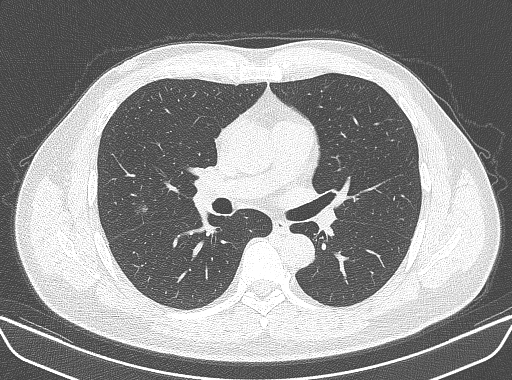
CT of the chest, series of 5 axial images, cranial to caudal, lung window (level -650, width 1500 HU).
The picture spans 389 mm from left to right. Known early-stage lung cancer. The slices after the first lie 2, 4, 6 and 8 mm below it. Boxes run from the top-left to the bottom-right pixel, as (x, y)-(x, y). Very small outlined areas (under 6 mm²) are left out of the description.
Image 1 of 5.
A nodule is seen in the mid right lung, surrounded by aerated lung; it measures about 11 x 10 mm here. Location on the image: (136, 202)-(148, 214).
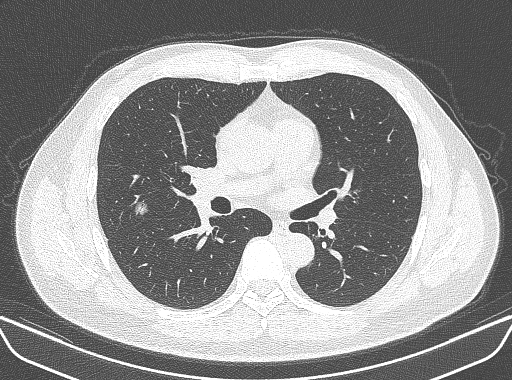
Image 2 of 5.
At this level it is about 12 by 11 mm. Location on the image: (135, 201)-(148, 215).
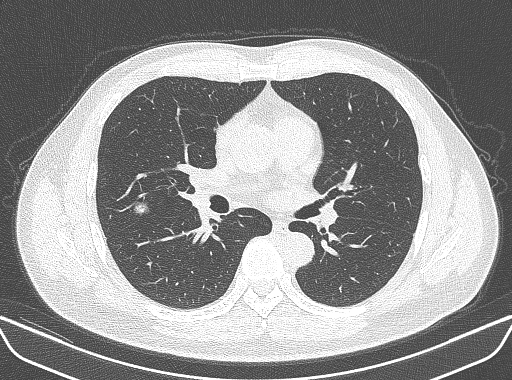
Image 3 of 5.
It measures about 1.4 x 1.1 cm on this slice. It lies within (134, 202)-(149, 215).
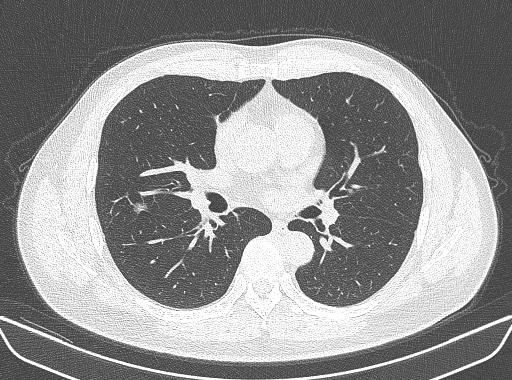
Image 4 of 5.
The nodule measures about 13 x 10 mm here. Location on the image: (134, 202)-(148, 214).
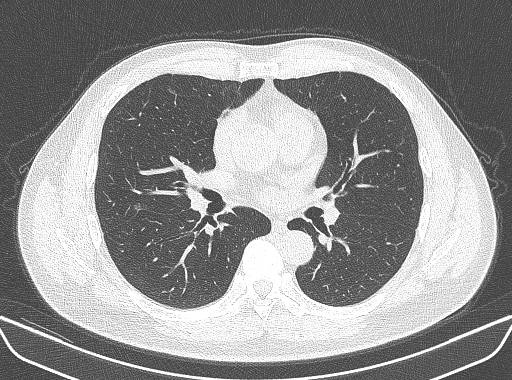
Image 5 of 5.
The nodule measures about 10 x 8 mm here. Its bounding box is (135, 203)-(146, 212).
IMPRESSION: Nodule measuring 1.4 x 1.1 cm on its widest slice and 12 mm from top to bottom, volume about 0.77 mL. This is the known early-stage lung cancer.